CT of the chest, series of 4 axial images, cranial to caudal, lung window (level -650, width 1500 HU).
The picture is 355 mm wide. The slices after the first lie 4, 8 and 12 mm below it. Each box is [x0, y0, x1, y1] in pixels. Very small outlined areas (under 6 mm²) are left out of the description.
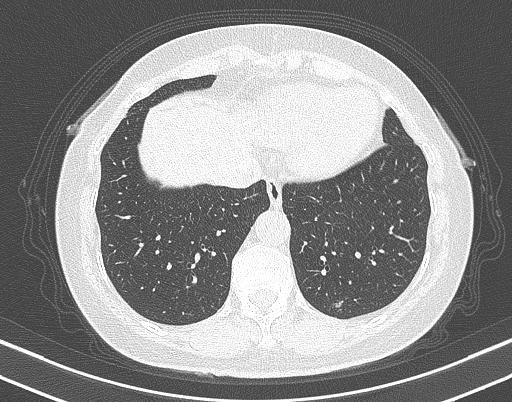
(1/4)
There is a nodule within the lower left lung, with aerated lung around it, posteriorly, measuring about 7 by 6 mm on this slice. This slice lies near the upper end of the tumor. It lies within [333, 302, 342, 309].
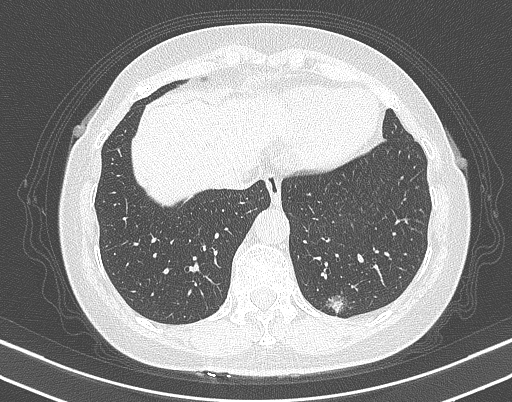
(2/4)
At this level it is about 1.6 x 1.2 cm.
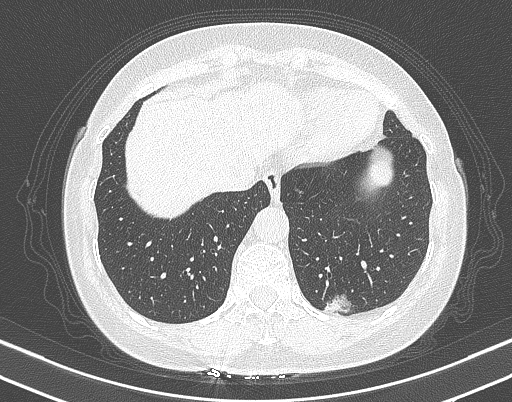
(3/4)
A nodule is seen within the lower left lung, posteriorly; it measures about 1.9 x 1.4 cm here.
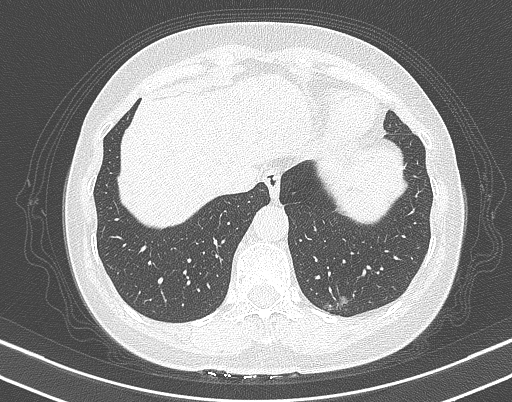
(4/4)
Nodule in the lower left lung, toward the back, about 1.7 x 1.0 cm in this plane.
Impression: The nodule measures 1.9 x 1.4 cm at its widest and spans 16 mm craniocaudally. Suspicious for primary lung cancer.